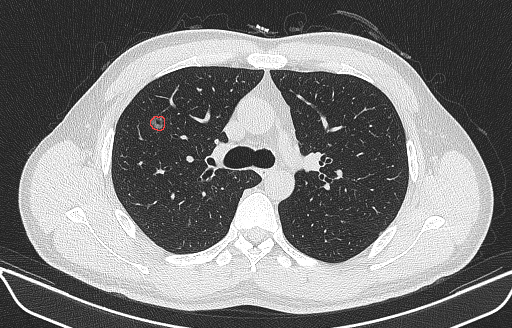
Chest CT, axial slice, lung window settings.
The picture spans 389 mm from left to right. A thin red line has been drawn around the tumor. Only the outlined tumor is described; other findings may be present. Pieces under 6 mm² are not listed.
{"findings": "There is a nodule in the right lung, surrounded by aerated lung, anteriorly, measuring about 1.1 x 1.0 cm on this slice.", "impression": "Primary lung cancer should be considered."}